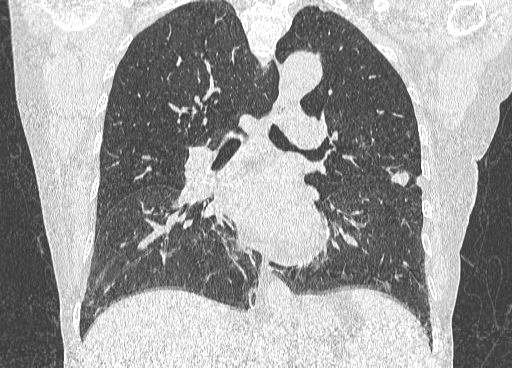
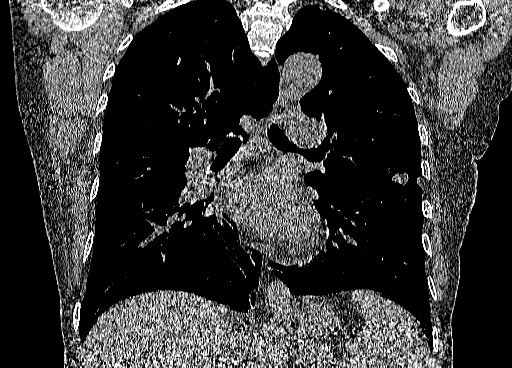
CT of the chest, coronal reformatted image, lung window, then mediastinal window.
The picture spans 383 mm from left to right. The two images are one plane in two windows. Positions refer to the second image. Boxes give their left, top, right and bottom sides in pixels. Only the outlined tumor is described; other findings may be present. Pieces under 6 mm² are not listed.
On this image: There is a nodule within the mid left lung, with aerated lung around it, measuring about 16 x 14 mm on this plane. Position: left=391, top=172, right=408, bottom=187.
Impression: Concerning for primary lung cancer.